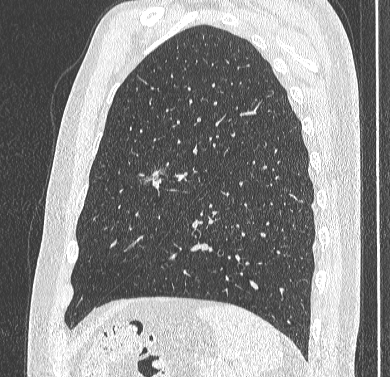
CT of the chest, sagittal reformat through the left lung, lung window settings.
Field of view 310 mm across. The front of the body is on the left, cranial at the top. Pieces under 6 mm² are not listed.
A nodule is seen in the mid left lung, surrounded by aerated lung, toward the front; it measures about 2.8 x 1.7 cm here. Primary lung cancer should be considered.